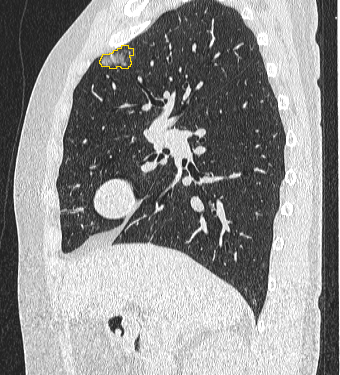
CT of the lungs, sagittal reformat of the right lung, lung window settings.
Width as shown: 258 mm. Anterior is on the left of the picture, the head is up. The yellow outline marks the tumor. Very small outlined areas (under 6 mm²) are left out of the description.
FINDINGS: This plane shows a nodule within the upper right lung, anteriorly, about 2.7 x 1.7 cm.
Conclusion: Primary lung cancer should be considered.